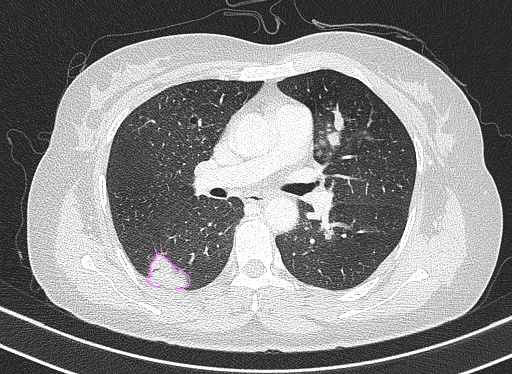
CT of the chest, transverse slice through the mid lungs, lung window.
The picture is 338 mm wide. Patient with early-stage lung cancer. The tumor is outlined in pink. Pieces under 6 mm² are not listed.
- Findings: There is a solid nodule in the mid right lung, toward the back, measuring about 28 x 22 mm on this slice.
- Impression: In keeping with the known early-stage lung cancer.